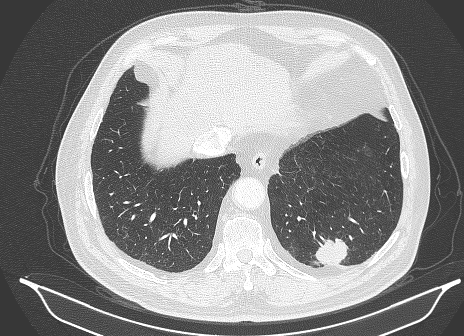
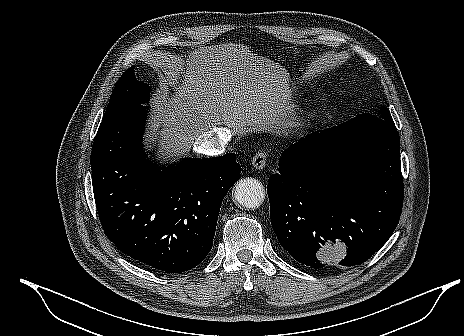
CT of the lungs, axial image through the lower lungs, shown in a lung window and a soft-tissue window.
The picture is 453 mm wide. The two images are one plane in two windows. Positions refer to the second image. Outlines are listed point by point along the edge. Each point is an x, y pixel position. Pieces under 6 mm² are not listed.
FINDINGS: Solid mass within the lower left lung, posteriorly, about 34 by 29 mm in this plane. It has a median density of about 35 HU. Its outline runs through 327,239 332,239 335,241 338,239 341,239 347,245 347,248 346,249 347,257 339,265 332,267 327,265 324,265 318,261 316,258 316,251 319,248 319,245 321,243 323,243.
Summary: Concerning for primary lung cancer.